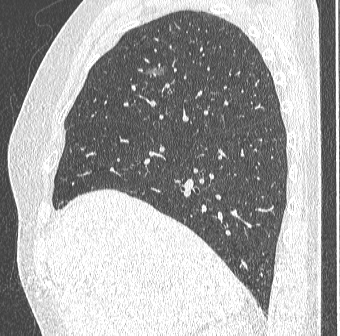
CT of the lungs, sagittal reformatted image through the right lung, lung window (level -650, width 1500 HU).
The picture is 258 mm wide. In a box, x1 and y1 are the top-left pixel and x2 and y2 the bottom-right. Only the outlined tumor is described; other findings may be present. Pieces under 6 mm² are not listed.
FINDINGS: This plane shows a nodule within the upper right lung, with aerated lung around it, about 1.5 x 1.2 cm. Its bounding box is x1=146 y1=66 x2=164 y2=79.
Summary: Primary lung cancer should be considered.